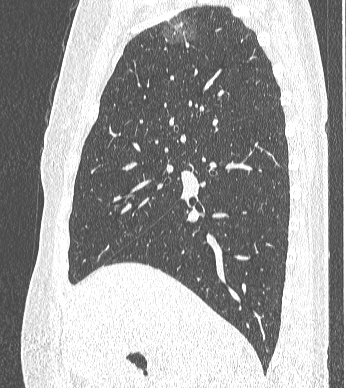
CT of the chest, sagittal reconstruction of the right lung, lung window.
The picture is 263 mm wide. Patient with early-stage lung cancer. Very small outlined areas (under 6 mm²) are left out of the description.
On this image: This plane shows a lesion within the upper right lung, about 2.9 x 2.2 cm.
Conclusion: This is the known early-stage lung cancer.